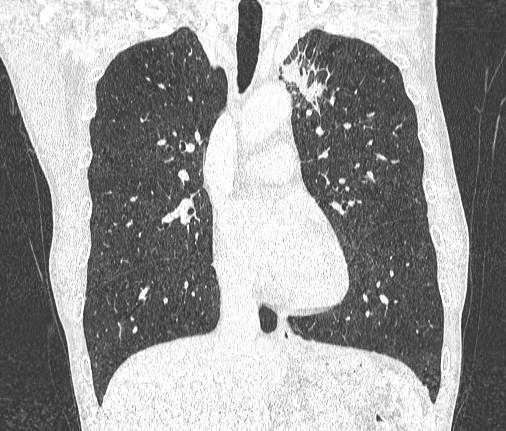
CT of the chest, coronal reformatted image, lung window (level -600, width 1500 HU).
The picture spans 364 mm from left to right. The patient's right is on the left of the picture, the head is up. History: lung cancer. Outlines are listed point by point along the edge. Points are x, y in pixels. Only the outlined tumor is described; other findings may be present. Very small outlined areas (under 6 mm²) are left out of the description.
Mass within the upper left lung, about 44 by 28 mm in this plane. Its outline runs through 291,54 315,54 317,57 309,73 313,81 316,79 321,82 325,99 316,101 315,109 314,104 299,95 295,86 288,84 285,78 282,65 290,63. This is the known lung cancer.